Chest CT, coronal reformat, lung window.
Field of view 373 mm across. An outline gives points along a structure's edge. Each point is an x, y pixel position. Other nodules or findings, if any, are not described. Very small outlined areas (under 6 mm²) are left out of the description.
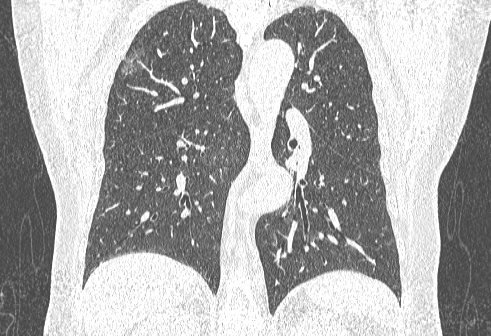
A pure ground-glass nodule is seen within the upper right lung; it measures about 27 by 21 mm here. Its edge follows 133,47 144,47 144,57 146,59 150,59 150,65 145,65 144,71 142,71 140,75 135,75 134,73 133,75 127,74 123,75 122,62 125,61 126,53 132,50. Concerning for primary lung cancer.